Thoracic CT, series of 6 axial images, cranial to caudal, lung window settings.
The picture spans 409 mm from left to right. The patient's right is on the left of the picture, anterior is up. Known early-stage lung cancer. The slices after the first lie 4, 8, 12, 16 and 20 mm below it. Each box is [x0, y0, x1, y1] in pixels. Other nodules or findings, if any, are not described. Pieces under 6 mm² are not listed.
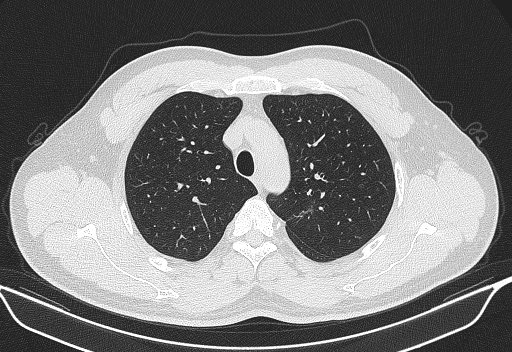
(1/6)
There is a nodule within the upper left lung, with aerated lung around it, measuring about 13 x 8 mm on this slice. This slice lies near the upper end of the tumor. It lies within [302, 202, 313, 215].
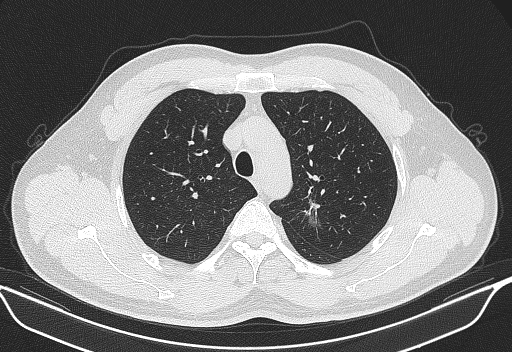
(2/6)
A nodule is seen within the upper left lung, toward the back; it measures about 23 by 20 mm here.
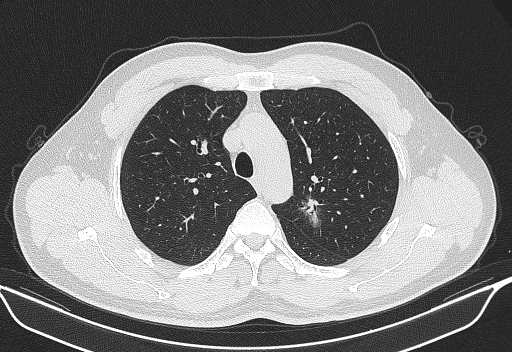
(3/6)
Nodule within the upper left lung, with aerated lung around it, about 28 by 19 mm in this plane.
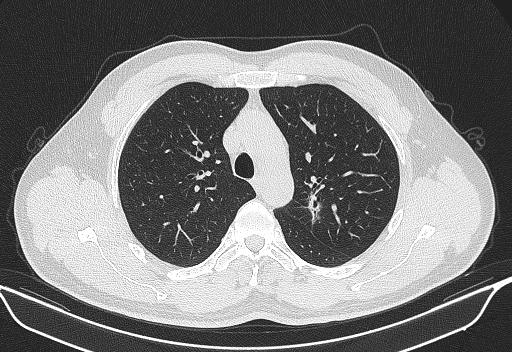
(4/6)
It measures about 27 x 19 mm on this slice.
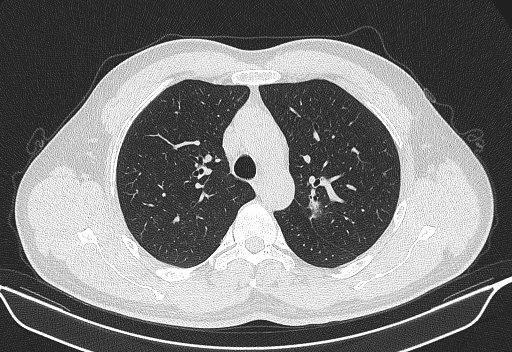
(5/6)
It measures about 23 x 18 mm on this slice.
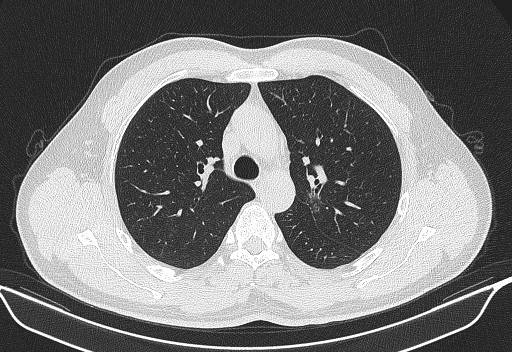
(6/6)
The outlined tumor is cut in two separate parts on this slice. The tumor lies within the left lung, with aerated lung around it. Part 1 measures about 1.0 x 1.0 cm. Part 2 measures about 7 x 5 mm. The tumor is larger on the slices above. Part 1. Its bounding box is [310, 204, 319, 215]. Part 2. Location on the image: [309, 196, 316, 200].
Summary: Nodule measuring 28 by 19 mm on its widest slice and 25 mm from top to bottom, volume about 5.2 mL. This is the known early-stage lung cancer.